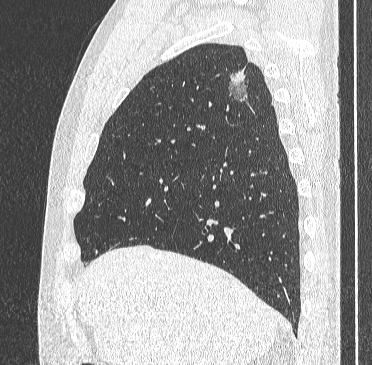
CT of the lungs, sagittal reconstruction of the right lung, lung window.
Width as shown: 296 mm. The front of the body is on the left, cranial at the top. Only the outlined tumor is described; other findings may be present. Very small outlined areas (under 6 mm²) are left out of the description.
On this image: A nodule is seen within the upper right lung, with aerated lung around it, posteriorly; it measures about 27 by 17 mm here.
IMPRESSION: Concerning for primary lung cancer.